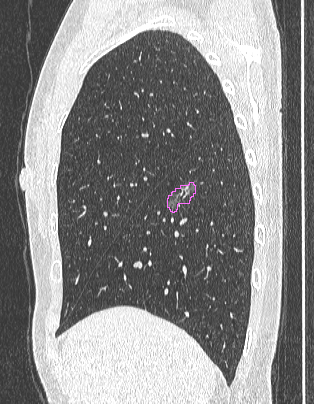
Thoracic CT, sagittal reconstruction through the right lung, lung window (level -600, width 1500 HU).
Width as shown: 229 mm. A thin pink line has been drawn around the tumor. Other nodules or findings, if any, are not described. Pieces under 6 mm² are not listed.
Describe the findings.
There is a nodule within the mid right lung, with aerated lung around it, measuring about 2.6 x 1.4 cm on this plane. Primary lung cancer should be considered.